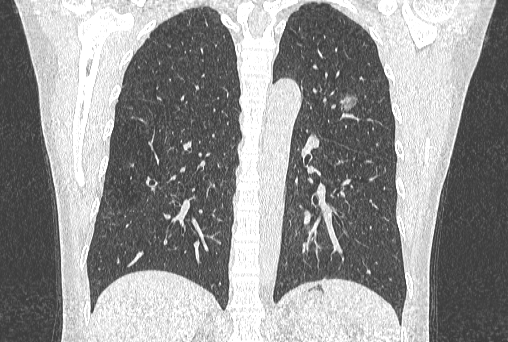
Chest CT, coronal reconstruction, lung window settings.
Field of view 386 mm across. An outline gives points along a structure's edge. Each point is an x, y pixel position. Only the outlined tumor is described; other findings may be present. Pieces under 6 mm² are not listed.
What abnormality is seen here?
Nodule in the left lung, surrounded by aerated lung, about 15 x 13 mm in this plane. This plane passes near the tumor's edge.
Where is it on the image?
Its outline runs through (348, 95) (354, 96) (355, 106) (352, 107) (351, 110) (342, 110) (340, 106) (340, 100) (342, 97) (347, 97).